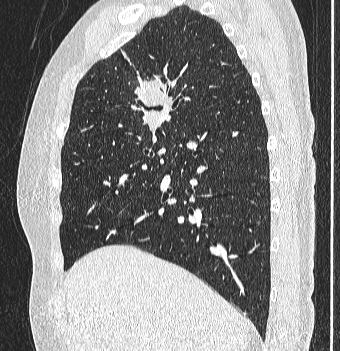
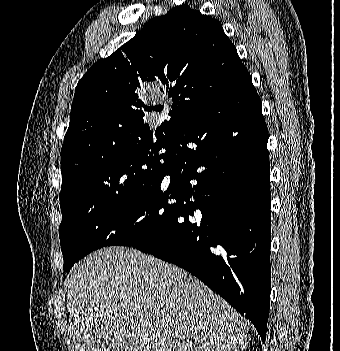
CT of the chest, sagittal reconstruction of the right lung, shown in a lung window and a soft-tissue window.
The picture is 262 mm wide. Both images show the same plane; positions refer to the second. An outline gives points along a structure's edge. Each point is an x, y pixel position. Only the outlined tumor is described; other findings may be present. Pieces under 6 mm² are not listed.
The outlined tumor is cut in two separate parts on this plane. The tumor lies in the upper right lung. Part 1 measures about 2.8 x 2.6 cm. Part 2 measures about 8 x 6 mm. This plane passes near the tumor's edge. The largest has a median attenuation of about 35 HU. Part 1. Outline: 157,75 160,75 161,81 165,83 163,90 167,95 167,100 160,106 155,103 150,103 148,100 145,106 143,106 141,103 141,95 136,94 135,90 136,88 141,88 142,83 146,79 155,78. Part 2. Outline: 143,116 147,118 147,124 145,125 141,124 141,118.